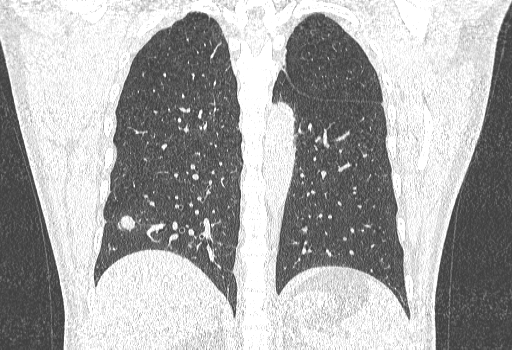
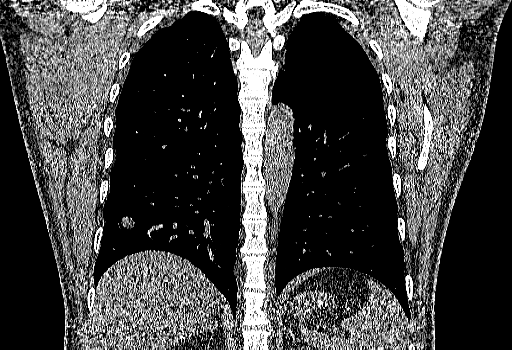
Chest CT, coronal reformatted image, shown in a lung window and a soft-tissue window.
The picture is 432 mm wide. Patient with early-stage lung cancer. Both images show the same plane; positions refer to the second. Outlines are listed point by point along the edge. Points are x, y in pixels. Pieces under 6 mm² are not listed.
Findings: A lesion is seen in the lower right lung, surrounded by aerated lung; it measures about 15 x 13 mm here. This plane passes near the tumor's edge. Its edge follows 126,213 129,213 130,215 134,216 134,222 136,223 136,227 130,228 124,227 122,222 123,216.